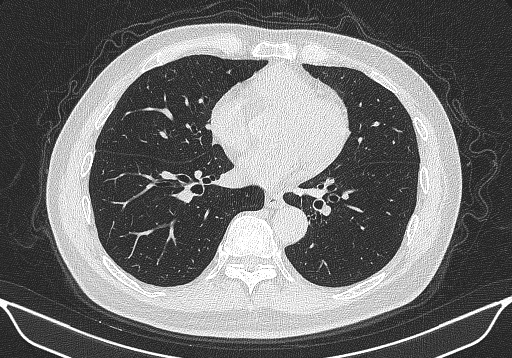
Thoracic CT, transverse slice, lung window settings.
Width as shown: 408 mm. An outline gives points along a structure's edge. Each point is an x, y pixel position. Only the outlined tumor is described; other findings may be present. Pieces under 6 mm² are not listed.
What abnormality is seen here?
A nodule is seen within the right lung, with aerated lung around it; it measures about 2.6 x 1.7 cm here. Suspicious for primary lung cancer.
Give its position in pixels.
Outline: 161,171 164,173 161,179 164,182 164,189 168,190 169,194 165,199 157,202 153,199 153,196 163,194 164,192 159,190 159,187 151,178 153,176 155,177.